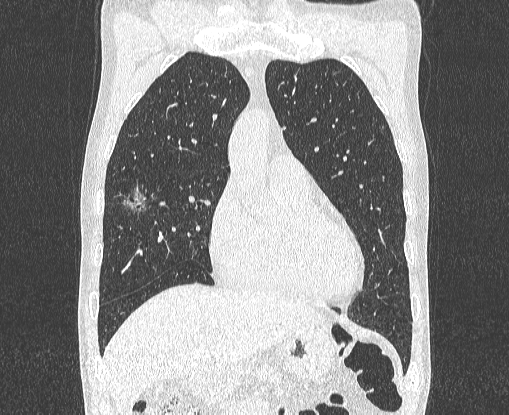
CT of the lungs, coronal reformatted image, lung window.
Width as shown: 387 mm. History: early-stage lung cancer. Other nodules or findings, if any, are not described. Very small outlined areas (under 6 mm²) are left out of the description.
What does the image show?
This plane shows a nodule in the mid right lung, surrounded by aerated lung, about 24 x 20 mm. In keeping with the known early-stage lung cancer.